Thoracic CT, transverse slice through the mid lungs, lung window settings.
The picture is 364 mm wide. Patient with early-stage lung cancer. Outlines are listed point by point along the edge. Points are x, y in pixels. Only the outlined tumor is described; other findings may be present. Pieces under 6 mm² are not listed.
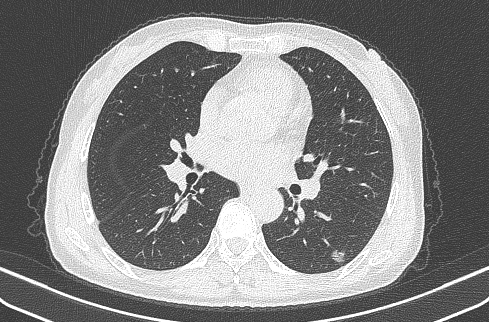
This slice shows a nodule in the mid left lung, surrounded by aerated lung, posteriorly, about 13 by 10 mm. Outline: 336,250 338,251 341,250 346,254 341,262 339,261 335,262 331,260 332,254. This is the known early-stage lung cancer.